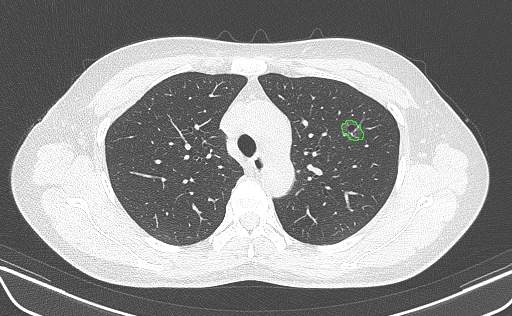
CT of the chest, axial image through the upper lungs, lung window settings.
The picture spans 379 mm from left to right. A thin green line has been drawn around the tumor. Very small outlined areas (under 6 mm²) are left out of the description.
- Findings: This slice shows a nodule in the upper left lung, surrounded by aerated lung, about 18 by 12 mm.
- Impression: Primary lung cancer should be considered.